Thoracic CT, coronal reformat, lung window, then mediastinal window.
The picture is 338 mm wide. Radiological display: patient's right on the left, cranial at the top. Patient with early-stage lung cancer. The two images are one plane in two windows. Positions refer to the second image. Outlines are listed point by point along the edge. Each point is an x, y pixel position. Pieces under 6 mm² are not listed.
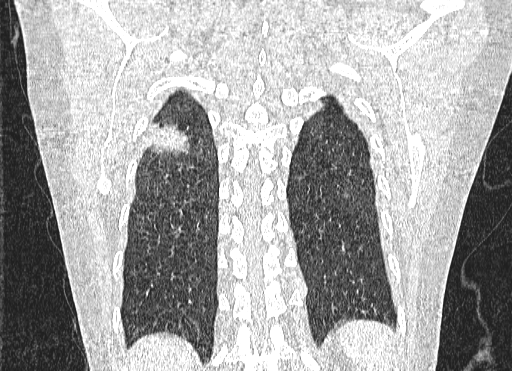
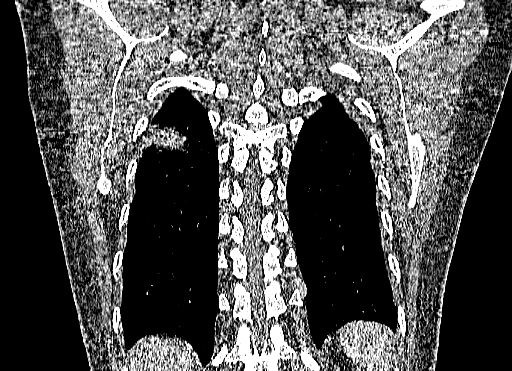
Findings: This plane shows a solid nodule in the mid right lung, about 30 x 26 mm. It has a median density of about 20 HU. Its edge follows (157, 121) (160, 121) (162, 124) (166, 124) (169, 121) (174, 121) (177, 129) (180, 130) (182, 133) (186, 133) (187, 135) (189, 144) (187, 149) (183, 150) (179, 154) (155, 154) (154, 151) (151, 150) (147, 144) (147, 136) (151, 124) (154, 124).
Summary: In keeping with the known early-stage lung cancer.